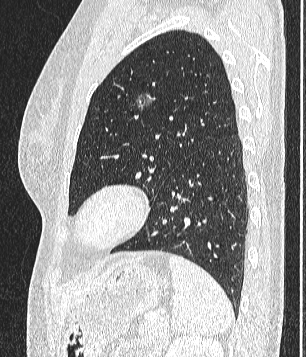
Thoracic CT, sagittal reformatted image of the left lung, lung window settings.
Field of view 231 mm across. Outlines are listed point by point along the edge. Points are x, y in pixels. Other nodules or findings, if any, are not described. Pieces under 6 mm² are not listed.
Nodule within the left lung, with aerated lung around it, about 16 x 15 mm in this plane. Outline: 142,91 148,91 148,93 152,95 152,104 148,106 146,109 138,109 137,103 135,100 136,95 140,95. Concerning for primary lung cancer.